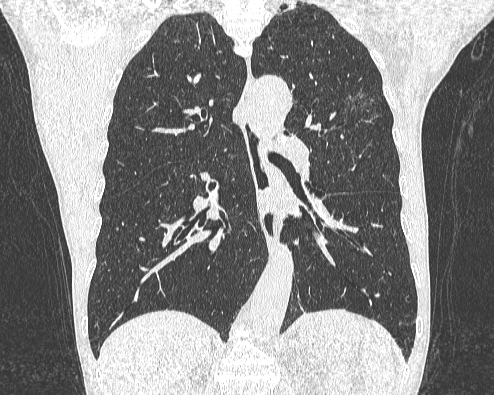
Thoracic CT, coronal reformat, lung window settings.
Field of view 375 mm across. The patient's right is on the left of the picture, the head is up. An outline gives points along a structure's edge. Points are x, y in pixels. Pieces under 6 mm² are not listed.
On this image: Two separate areas of tumor are outlined on this plane. The tumor lies in the upper left lung, surrounded by aerated lung. Part 1 measures about 2.4 x 1.7 cm. Part 2 measures about 7 by 7 mm. Part 1. Outline: 357,92 363,92 365,97 372,97 372,103 363,103 362,100 360,107 357,104 354,112 351,104 350,110 348,111 348,100 343,100 342,96 346,93 351,95 352,93. Part 2. Its outline runs through 362,108 368,109 367,114 362,114.
Impression: Concerning for primary lung cancer.